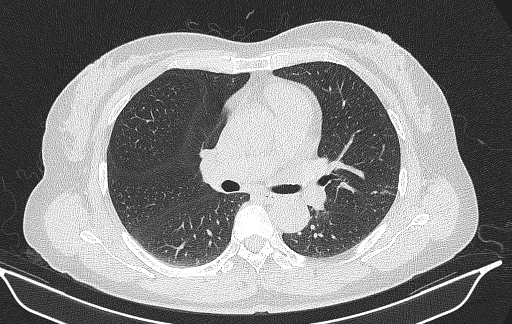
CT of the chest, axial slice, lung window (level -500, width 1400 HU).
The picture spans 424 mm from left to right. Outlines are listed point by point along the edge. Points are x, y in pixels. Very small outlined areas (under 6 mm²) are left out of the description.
There is a nodule in the mid left lung, surrounded by aerated lung, measuring about 14 by 11 mm on this slice. Outline: (385, 182) (388, 183) (389, 185) (388, 187) (392, 192) (391, 195) (388, 197) (383, 196) (380, 193) (381, 190) (383, 189) (382, 185). Concerning for primary lung cancer.